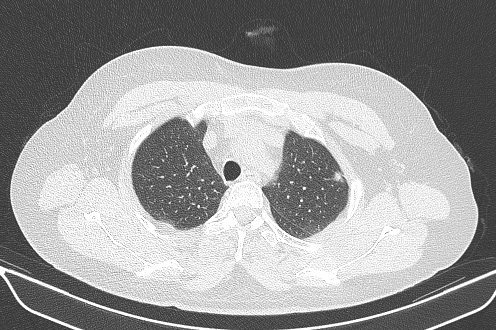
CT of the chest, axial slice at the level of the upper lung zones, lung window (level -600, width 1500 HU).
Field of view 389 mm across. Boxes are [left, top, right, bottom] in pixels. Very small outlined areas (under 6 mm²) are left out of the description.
Findings: There is a nodule in the upper left lung, measuring about 12 x 9 mm on this slice. This slice lies near the upper end of the tumor. Location on the image: [331, 172, 345, 183].